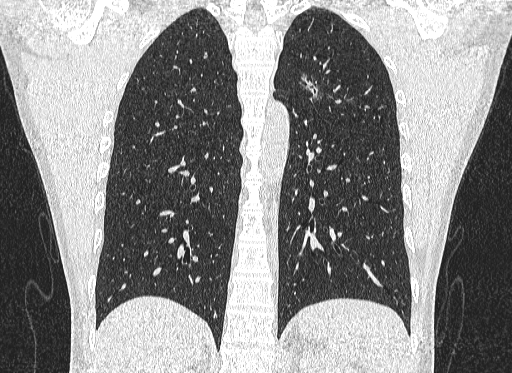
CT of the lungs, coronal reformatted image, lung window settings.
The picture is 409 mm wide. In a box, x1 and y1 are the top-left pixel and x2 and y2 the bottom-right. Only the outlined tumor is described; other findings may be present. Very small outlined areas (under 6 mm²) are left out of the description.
This plane shows a nodule within the upper left lung, with aerated lung around it, about 26 by 17 mm. It lies within x1=298 y1=74 x2=323 y2=103. Suspicious for primary lung cancer.